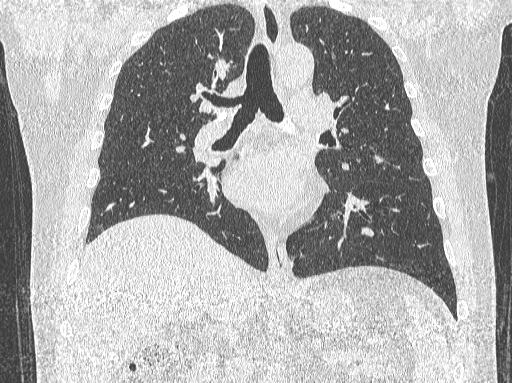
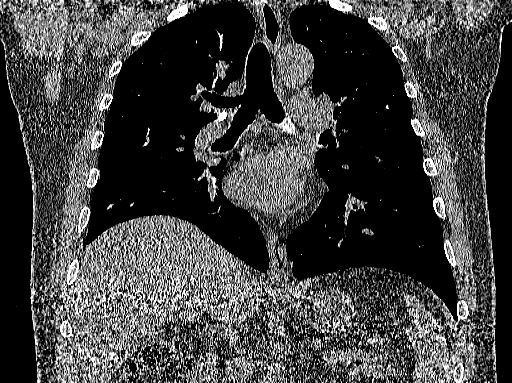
Chest CT, coronal reconstruction, shown in a lung window and a soft-tissue window.
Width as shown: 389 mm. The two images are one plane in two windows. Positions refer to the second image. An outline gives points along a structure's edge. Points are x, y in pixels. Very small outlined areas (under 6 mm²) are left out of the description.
A solid nodule is seen within the upper right lung; it measures about 19 x 17 mm here. Its edge follows 213,57 216,57 218,59 220,57 226,57 227,59 229,59 230,67 228,68 224,78 219,78 218,75 213,75 213,68 215,65 215,63 212,61. Concerning for primary lung cancer.